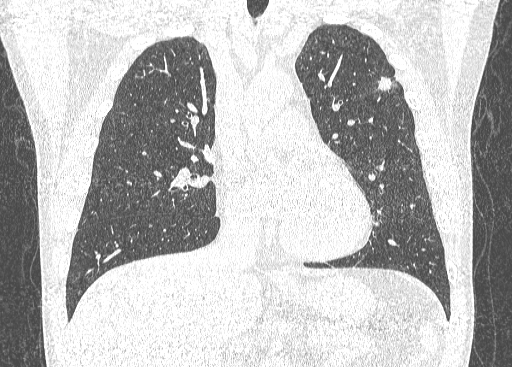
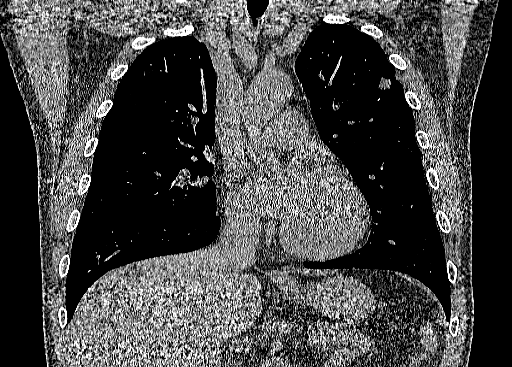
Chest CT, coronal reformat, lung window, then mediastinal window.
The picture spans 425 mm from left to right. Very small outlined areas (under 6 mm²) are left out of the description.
Findings: This plane shows a solid nodule in the upper left lung, surrounded by aerated lung, about 17 by 12 mm.
IMPRESSION: Concerning for primary lung cancer.